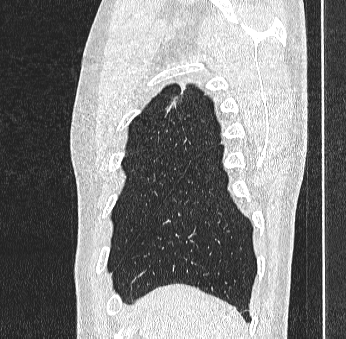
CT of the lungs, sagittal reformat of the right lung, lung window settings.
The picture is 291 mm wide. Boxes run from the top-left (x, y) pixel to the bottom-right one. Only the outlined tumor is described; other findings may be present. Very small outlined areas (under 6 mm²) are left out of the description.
{"findings": "This plane shows a nodule within the right lung, with aerated lung around it, about 12 x 8 mm. Only the margin of the tumor lies in this plane.", "position": "Its bounding box is (174, 90) to (183, 102)."}